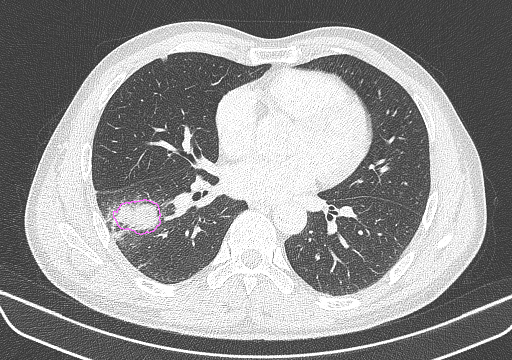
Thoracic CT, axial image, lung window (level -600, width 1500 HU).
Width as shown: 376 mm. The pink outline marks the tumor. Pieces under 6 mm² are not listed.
{"findings": "Mass within the right lung, about 35 by 25 mm in this plane.", "impression": "Primary lung cancer should be considered."}